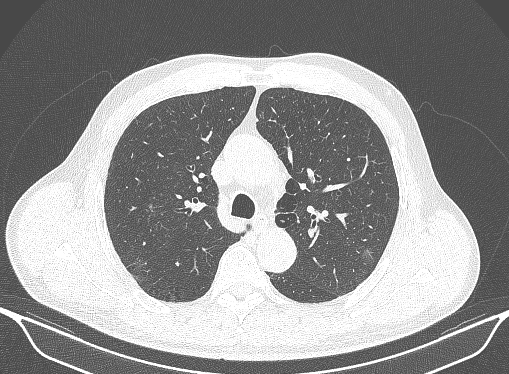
Chest CT, axial image, lung window.
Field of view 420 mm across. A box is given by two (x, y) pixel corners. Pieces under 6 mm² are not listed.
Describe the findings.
Two separate areas of tumor are outlined on this slice. The tumor lies within the right lung, with aerated lung around it, posteriorly. Part 1 measures about 1.9 x 1.4 cm. Part 2 measures about 5 x 5 mm. Primary lung cancer should be considered.
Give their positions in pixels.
Part 1. Position: (129, 253)-(144, 274). Part 2. Its bounding box is (131, 251)-(136, 256).